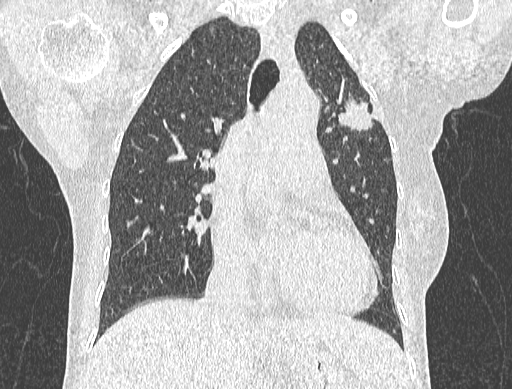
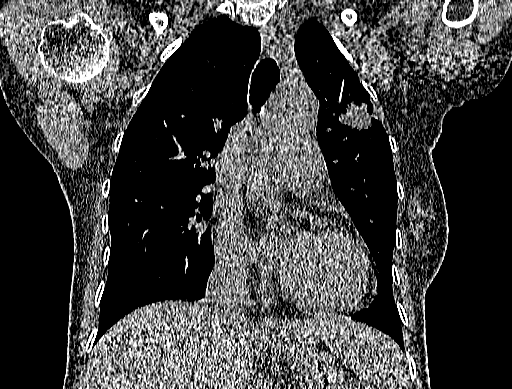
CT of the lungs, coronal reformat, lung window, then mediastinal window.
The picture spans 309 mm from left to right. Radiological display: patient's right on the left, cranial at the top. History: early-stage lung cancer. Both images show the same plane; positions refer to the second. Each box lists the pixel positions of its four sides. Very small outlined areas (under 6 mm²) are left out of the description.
Findings: A solid nodule is seen within the left lung; it measures about 24 x 22 mm here. It has a median attenuation of about 10 HU. Its bounding box is left=338, top=98, right=375, bottom=133.
IMPRESSION: In keeping with the known early-stage lung cancer.